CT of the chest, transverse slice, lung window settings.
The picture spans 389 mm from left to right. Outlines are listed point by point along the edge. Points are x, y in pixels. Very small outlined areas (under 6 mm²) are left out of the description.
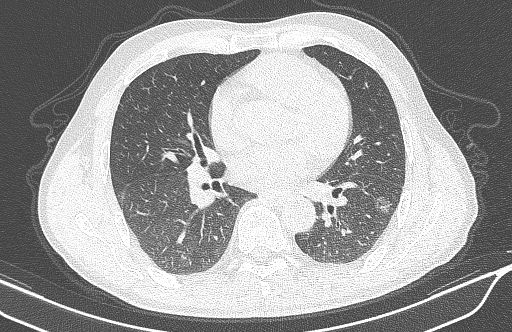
Nodule in the left lung, surrounded by aerated lung, about 1.5 x 1.4 cm in this plane. Its outline runs through 381,196 384,197 385,199 389,198 391,202 388,205 390,208 390,211 382,212 381,213 382,214 380,215 375,202. Suspicious for primary lung cancer.